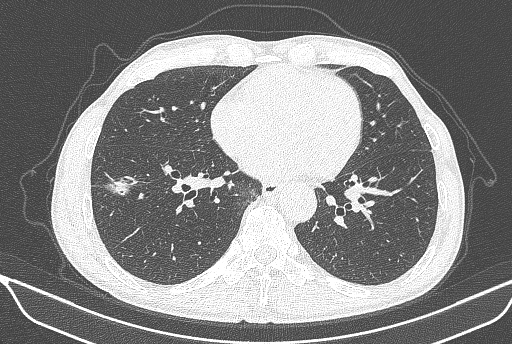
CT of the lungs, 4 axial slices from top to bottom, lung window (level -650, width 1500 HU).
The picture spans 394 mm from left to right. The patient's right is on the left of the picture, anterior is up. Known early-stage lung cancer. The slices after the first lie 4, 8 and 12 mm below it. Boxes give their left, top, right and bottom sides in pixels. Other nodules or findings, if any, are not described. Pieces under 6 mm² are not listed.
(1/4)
Lesion within the lower right lung, with aerated lung around it, about 23 by 19 mm in this plane. Its bounding box is left=107, top=175, right=136, bottom=198.
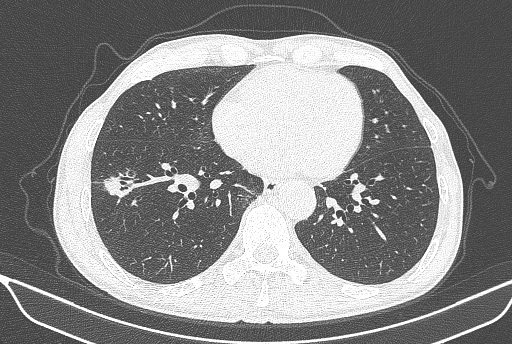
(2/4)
It measures about 36 x 20 mm on this slice. Location on the image: left=103, top=171, right=148, bottom=197.
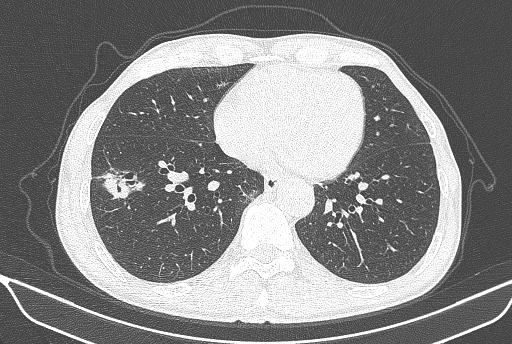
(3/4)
It measures about 3.4 x 2.3 cm on this slice. Position: left=103, top=171, right=145, bottom=198.
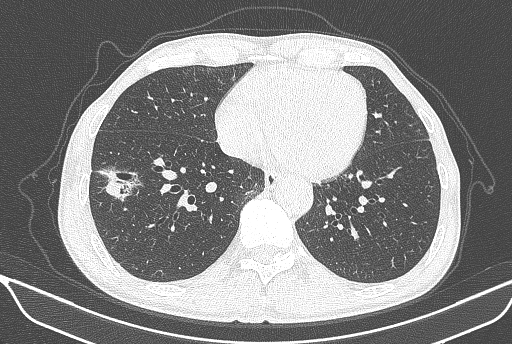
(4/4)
At this level it is about 30 x 25 mm. Its bounding box is left=106, top=171, right=141, bottom=199.
Conclusion: The mass measures 3.4 x 2.3 cm at its widest and spans 25 mm craniocaudally. This is the known early-stage lung cancer.